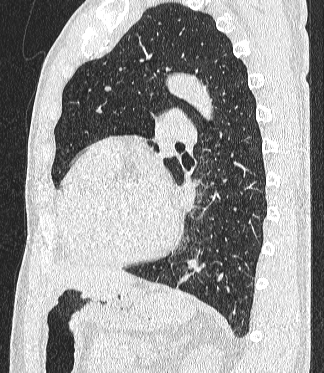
Chest CT, sagittal reconstruction of the left lung, lung window (level -500, width 1400 HU).
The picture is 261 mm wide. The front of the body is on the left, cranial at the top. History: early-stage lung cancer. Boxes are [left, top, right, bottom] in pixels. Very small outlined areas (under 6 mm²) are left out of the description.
A solid nodule is seen in the lower left lung, surrounded by aerated lung; it measures about 17 by 14 mm here. Its bounding box is [187, 255, 203, 275]. In keeping with the known early-stage lung cancer.